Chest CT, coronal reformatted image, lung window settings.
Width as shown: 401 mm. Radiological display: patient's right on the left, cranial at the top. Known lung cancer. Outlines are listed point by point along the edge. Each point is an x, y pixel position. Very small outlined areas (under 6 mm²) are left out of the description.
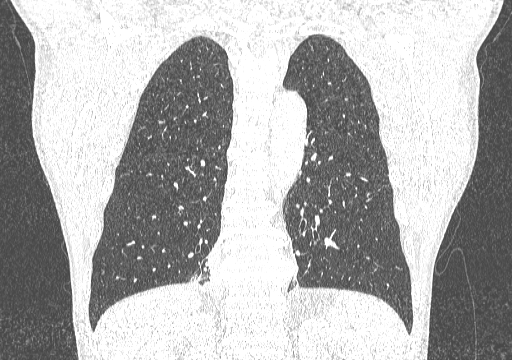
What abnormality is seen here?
This plane shows a mass within the lower right lung, about 36 x 17 mm. This is the known lung cancer.
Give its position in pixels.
Outline: (212, 241) (217, 244) (218, 247) (221, 249) (221, 254) (218, 257) (218, 266) (221, 273) (221, 279) (218, 281) (214, 281) (211, 285) (205, 285) (203, 282) (203, 278) (205, 275) (202, 272) (202, 267) (206, 265) (206, 259) (209, 254) (208, 244) (211, 243).